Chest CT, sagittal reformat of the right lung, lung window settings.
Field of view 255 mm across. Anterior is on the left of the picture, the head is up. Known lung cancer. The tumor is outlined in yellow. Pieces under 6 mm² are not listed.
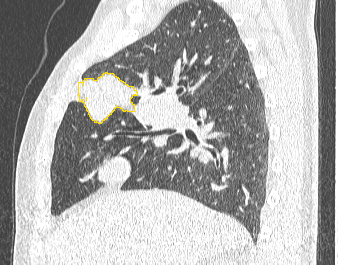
Solid mass within the mid right lung, anteriorly, about 46 x 38 mm in this plane. This is the known lung cancer.